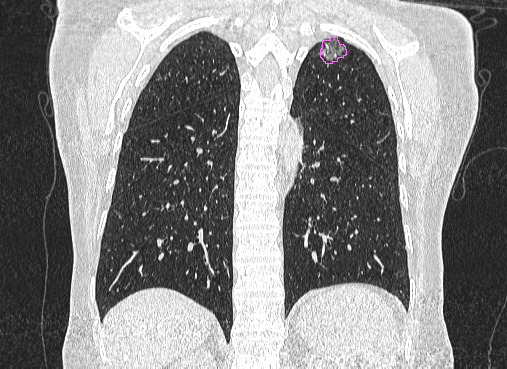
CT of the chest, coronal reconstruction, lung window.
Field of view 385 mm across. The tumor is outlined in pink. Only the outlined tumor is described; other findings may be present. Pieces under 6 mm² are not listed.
- Findings: There is a nodule within the upper left lung, measuring about 20 x 19 mm on this plane.
- Impression: Primary lung cancer should be considered.